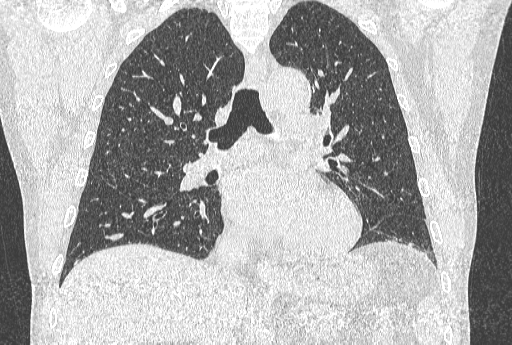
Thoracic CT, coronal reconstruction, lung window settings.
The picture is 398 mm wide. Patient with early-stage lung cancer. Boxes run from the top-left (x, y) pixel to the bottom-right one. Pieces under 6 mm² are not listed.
A lesion is seen in the left lung; it measures about 11 x 6 mm here. This plane passes near the tumor's edge. Location on the image: (328, 89) to (340, 95).